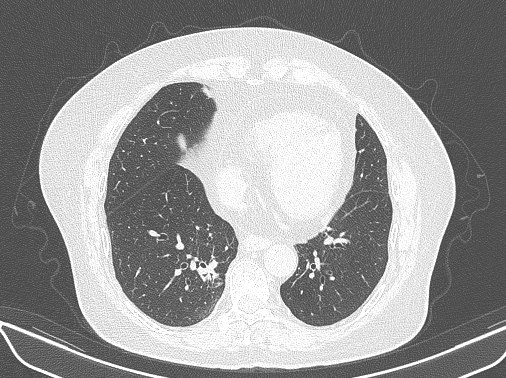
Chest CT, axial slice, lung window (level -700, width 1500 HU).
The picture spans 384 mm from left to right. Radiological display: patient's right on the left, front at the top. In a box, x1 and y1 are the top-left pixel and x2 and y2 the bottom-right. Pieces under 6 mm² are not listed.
FINDINGS: There is a solid lesion within the lower right lung, toward the back, measuring about 23 by 19 mm on this slice. Its bounding box is x1=195 y1=260 x2=220 y2=285.
Summary: Concerning for primary lung cancer.